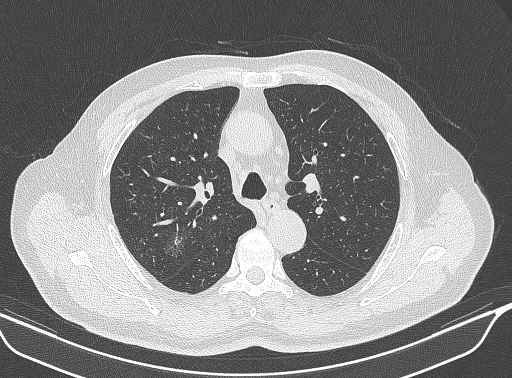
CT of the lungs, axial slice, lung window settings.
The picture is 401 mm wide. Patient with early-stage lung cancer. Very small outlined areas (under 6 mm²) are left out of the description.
This slice shows a nodule within the right lung, with aerated lung around it, toward the back, about 20 x 16 mm. In keeping with the known early-stage lung cancer.